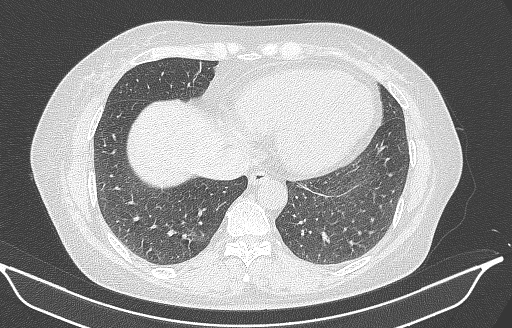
CT of the chest, axial image at the level of the lower lung zones, lung window.
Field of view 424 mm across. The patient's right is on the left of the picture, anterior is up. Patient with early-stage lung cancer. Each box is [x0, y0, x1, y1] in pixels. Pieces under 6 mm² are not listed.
This slice shows a nodule in the lower right lung, surrounded by aerated lung, posteriorly, about 15 by 12 mm. Position: [181, 229, 197, 242]. In keeping with the known early-stage lung cancer.